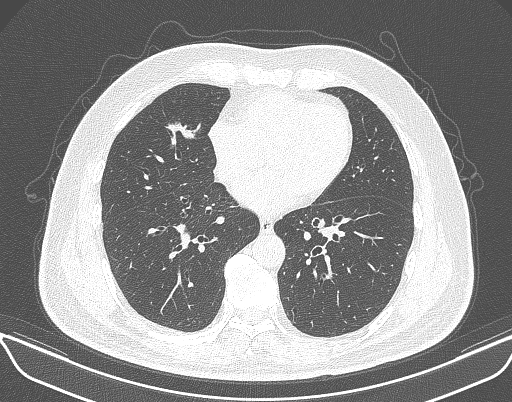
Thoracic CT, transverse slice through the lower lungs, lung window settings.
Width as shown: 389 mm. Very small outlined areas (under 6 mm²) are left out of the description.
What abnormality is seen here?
Nodule in the lower right lung, surrounded by aerated lung, anteriorly, about 24 x 18 mm in this plane. Concerning for primary lung cancer.